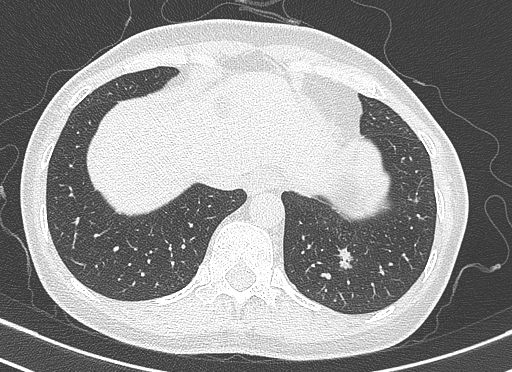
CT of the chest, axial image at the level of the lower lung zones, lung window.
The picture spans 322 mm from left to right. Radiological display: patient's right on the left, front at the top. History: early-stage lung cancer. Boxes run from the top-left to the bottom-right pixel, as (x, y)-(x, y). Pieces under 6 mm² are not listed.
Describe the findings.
A solid nodule is seen within the lower left lung, with aerated lung around it, posteriorly; it measures about 15 by 12 mm here. In keeping with the known early-stage lung cancer.
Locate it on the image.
Its bounding box is (337, 248)-(355, 270).